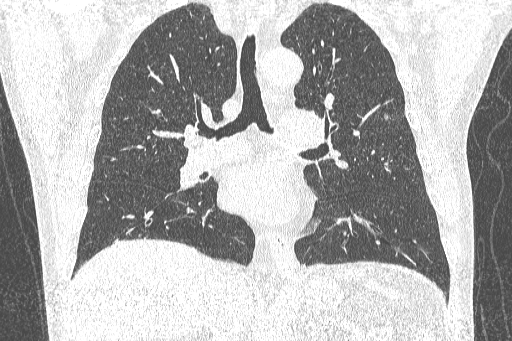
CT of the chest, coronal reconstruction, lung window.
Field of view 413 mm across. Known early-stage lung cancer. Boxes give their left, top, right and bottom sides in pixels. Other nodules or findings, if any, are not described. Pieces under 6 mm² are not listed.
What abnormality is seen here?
This plane shows a nodule within the mid left lung, with aerated lung around it, about 10 x 7 mm. Only the margin of the tumor lies in this plane.
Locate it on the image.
Position: left=378, top=114, right=389, bottom=120.